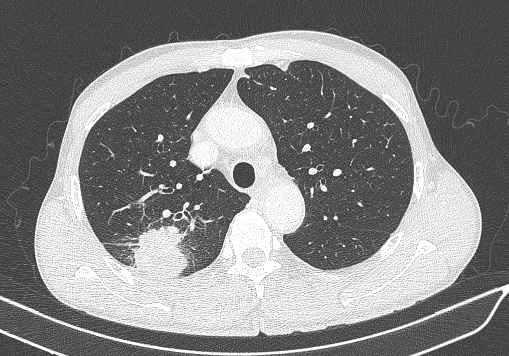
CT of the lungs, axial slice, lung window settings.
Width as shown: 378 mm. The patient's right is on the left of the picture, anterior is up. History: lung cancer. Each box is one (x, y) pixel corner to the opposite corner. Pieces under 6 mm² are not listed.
- Findings: There is a solid mass in the right lung, posteriorly, measuring about 4.7 x 4.4 cm on this slice.
- Position: (131, 224) to (190, 278).
- Impression: In keeping with the known lung cancer.